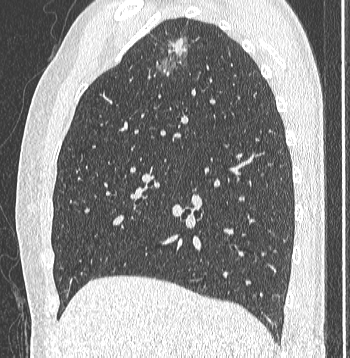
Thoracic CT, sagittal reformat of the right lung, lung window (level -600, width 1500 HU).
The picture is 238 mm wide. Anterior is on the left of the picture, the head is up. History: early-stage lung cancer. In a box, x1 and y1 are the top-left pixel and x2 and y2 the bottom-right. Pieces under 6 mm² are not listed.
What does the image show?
A nodule is seen within the upper right lung, with aerated lung around it; it measures about 34 by 20 mm here. This is the known early-stage lung cancer.
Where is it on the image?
Its bounding box is x1=154 y1=35 x2=189 y2=78.